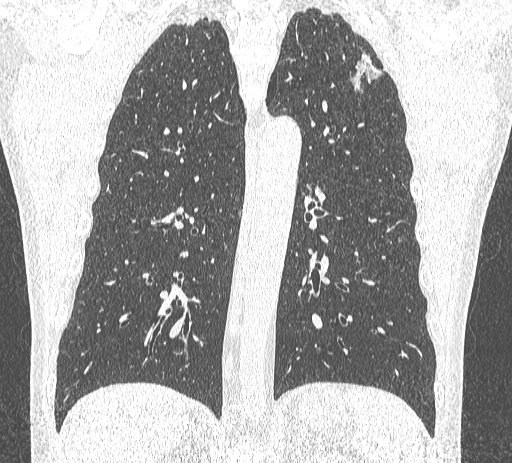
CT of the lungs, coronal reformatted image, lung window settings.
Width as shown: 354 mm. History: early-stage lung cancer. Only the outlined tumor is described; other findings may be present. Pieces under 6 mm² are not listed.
FINDINGS: This plane shows a nodule within the upper left lung, with aerated lung around it, about 2.8 x 1.8 cm.
Summary: In keeping with the known early-stage lung cancer.